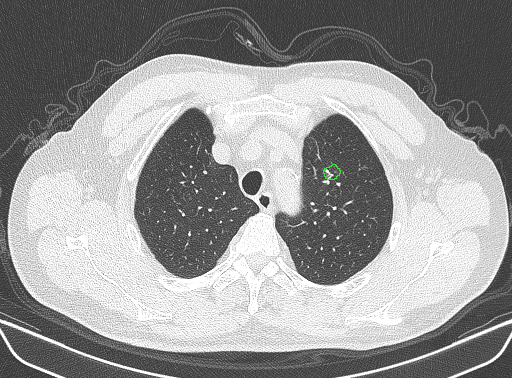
Thoracic CT, axial slice through the upper lungs, lung window (level -600, width 1500 HU).
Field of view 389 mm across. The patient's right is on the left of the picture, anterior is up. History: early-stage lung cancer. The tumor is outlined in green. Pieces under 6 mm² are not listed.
This slice shows a nodule within the upper left lung, with aerated lung around it, about 12 by 11 mm. This is the known early-stage lung cancer.